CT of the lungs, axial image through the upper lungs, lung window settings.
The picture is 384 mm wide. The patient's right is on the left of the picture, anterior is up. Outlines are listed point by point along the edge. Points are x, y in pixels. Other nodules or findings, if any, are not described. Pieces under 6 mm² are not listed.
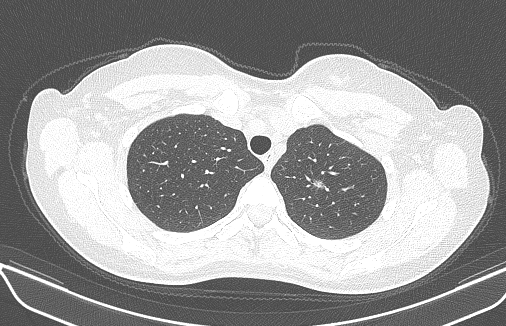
On this image: A nodule is seen in the upper left lung, surrounded by aerated lung; it measures about 11 by 9 mm here. Outline: (317, 180) (320, 180) (324, 184) (325, 189) (323, 191) (314, 190) (312, 188) (313, 184).
Summary: Suspicious for primary lung cancer.